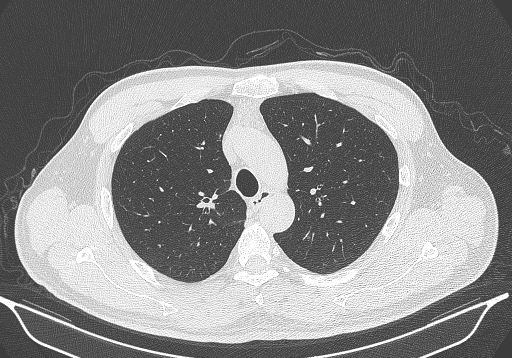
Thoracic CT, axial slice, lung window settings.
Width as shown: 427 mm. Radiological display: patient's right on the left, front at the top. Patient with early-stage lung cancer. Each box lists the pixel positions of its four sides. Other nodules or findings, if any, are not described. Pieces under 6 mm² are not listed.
There is a nodule in the upper left lung, surrounded by aerated lung, posteriorly, measuring about 13 x 5 mm on this slice. This slice lies near the lower end of the tumor. It lies within left=302, top=229, right=314, bottom=240.